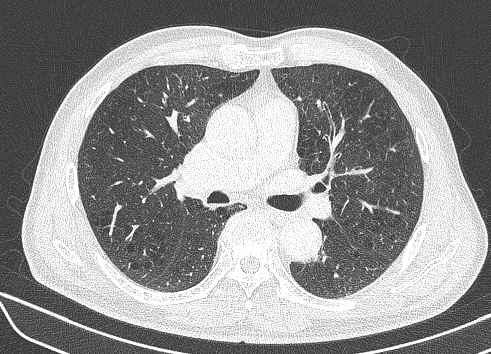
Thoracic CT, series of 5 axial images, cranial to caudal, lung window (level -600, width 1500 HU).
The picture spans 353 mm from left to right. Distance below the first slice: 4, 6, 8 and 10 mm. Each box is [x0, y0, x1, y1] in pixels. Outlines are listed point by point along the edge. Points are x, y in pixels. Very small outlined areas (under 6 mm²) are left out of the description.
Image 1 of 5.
A nodule is seen within the mid left lung, with aerated lung around it, posteriorly; it measures about 12 x 9 mm here. Location on the image: [350, 247, 362, 261].
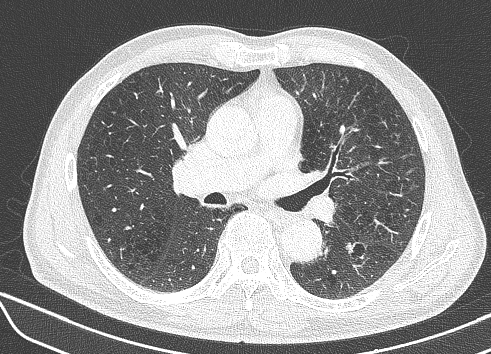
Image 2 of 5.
The nodule measures about 17 x 16 mm here. It lies within [346, 241, 367, 259].
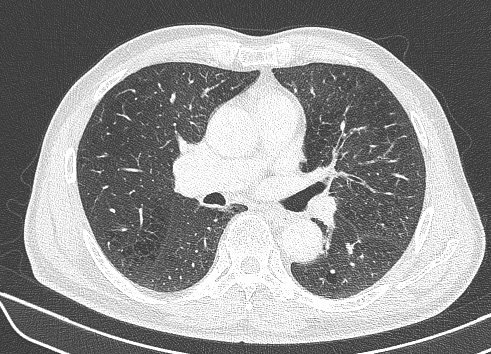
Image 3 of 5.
At this level it is about 18 by 14 mm. Its bounding box is [346, 240, 366, 260].
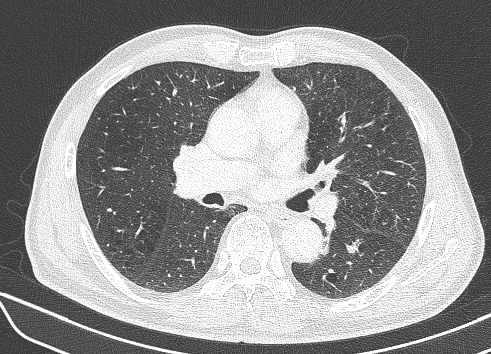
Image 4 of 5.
The nodule measures about 18 x 14 mm here. Location on the image: [344, 238, 364, 258].
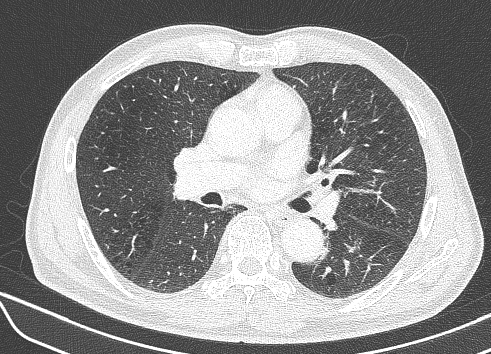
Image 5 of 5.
Two separate areas of tumor are outlined on this slice. The tumor lies within the mid left lung, with aerated lung around it, posteriorly. Part 1 measures about 13 by 10 mm. Part 2 measures about 4 by 4 mm. Part 1. Its outline runs through 356,240 359,240 362,243 362,246 358,247 354,254 351,254 346,248 346,245 353,247. Part 2. Position: [358, 252, 361, 255].
Conclusion: Nodule measuring 17 by 16 mm on its widest slice and 15 mm from top to bottom, volume about 1.5 mL. Concerning for primary lung cancer.